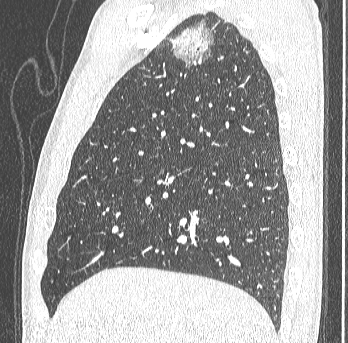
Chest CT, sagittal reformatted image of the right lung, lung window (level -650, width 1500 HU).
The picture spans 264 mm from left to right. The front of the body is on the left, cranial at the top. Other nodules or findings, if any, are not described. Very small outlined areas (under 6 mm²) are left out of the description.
FINDINGS: There is a mass in the upper right lung, surrounded by aerated lung, measuring about 40 by 34 mm on this plane.
Summary: Suspicious for primary lung cancer.